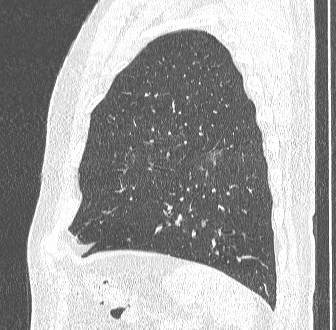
Chest CT, sagittal reformat of the left lung, lung window.
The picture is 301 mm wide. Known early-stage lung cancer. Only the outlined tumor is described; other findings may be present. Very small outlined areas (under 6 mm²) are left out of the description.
Description: A nodule is seen in the mid left lung, surrounded by aerated lung; it measures about 21 x 14 mm here.
Impression: In keeping with the known early-stage lung cancer.